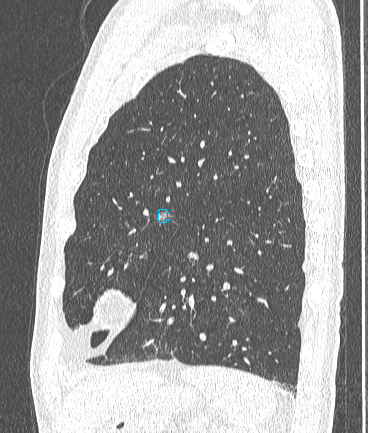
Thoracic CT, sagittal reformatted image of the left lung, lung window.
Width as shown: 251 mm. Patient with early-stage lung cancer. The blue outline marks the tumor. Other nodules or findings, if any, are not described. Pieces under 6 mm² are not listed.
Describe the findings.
A nodule is seen in the mid left lung, surrounded by aerated lung; it measures about 9 by 8 mm here. In keeping with the known early-stage lung cancer.